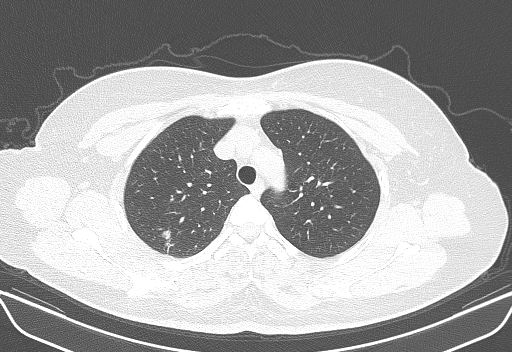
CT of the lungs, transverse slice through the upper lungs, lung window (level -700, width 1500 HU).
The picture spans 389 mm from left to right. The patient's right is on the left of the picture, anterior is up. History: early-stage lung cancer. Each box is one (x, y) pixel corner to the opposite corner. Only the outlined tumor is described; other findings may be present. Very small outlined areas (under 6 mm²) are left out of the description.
On this image: Nodule in the upper right lung, surrounded by aerated lung, toward the back, about 18 x 11 mm in this plane. Location on the image: (161, 228) to (175, 249).
IMPRESSION: This is the known early-stage lung cancer.